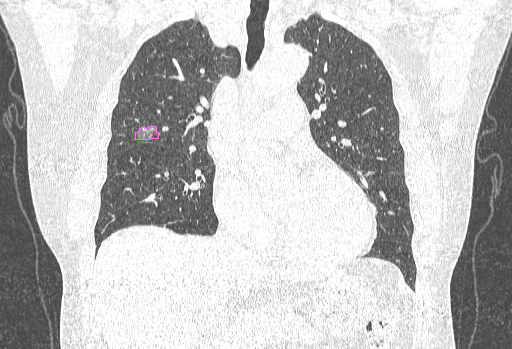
CT of the lungs, coronal reconstruction, lung window settings.
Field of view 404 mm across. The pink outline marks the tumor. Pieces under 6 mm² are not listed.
{"findings": "There is a nodule within the mid right lung, with aerated lung around it, measuring about 18 x 10 mm on this plane.", "impression": "Primary lung cancer should be considered."}